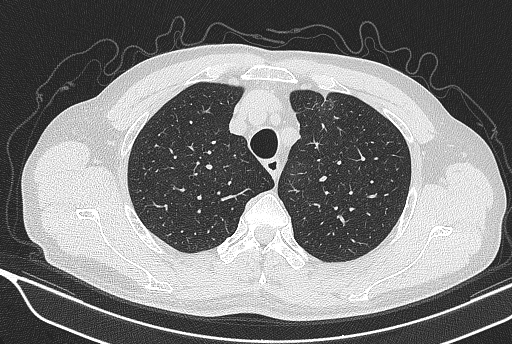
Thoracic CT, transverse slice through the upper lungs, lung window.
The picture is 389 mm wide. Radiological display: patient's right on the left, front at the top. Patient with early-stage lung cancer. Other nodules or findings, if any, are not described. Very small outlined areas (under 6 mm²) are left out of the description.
- Findings: Nodule within the upper left lung, with aerated lung around it, anteriorly, about 1.5 x 1.3 cm in this plane.
- Impression: This is the known early-stage lung cancer.